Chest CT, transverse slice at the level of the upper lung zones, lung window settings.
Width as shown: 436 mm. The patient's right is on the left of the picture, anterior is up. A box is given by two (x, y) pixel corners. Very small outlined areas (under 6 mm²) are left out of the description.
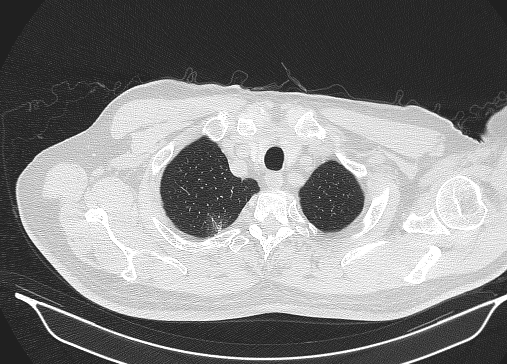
On this image: A nodule is seen within the upper right lung, posteriorly; it measures about 19 x 16 mm here. Its bounding box is (206, 215)-(226, 229).
Summary: Concerning for primary lung cancer.